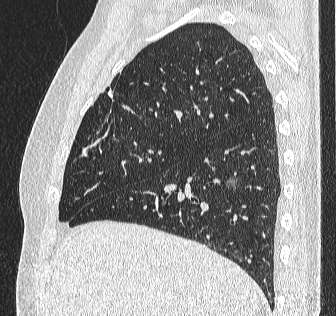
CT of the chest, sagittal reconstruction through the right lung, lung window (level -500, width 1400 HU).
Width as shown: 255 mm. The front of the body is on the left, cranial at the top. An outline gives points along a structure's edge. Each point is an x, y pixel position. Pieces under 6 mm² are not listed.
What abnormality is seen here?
There is a nodule within the lower right lung, with aerated lung around it, posteriorly, measuring about 15 x 14 mm on this plane. Primary lung cancer should be considered.
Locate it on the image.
Its edge follows 230,175 239,175 240,178 239,182 240,191 239,192 233,190 227,190 228,187 227,179 230,177.